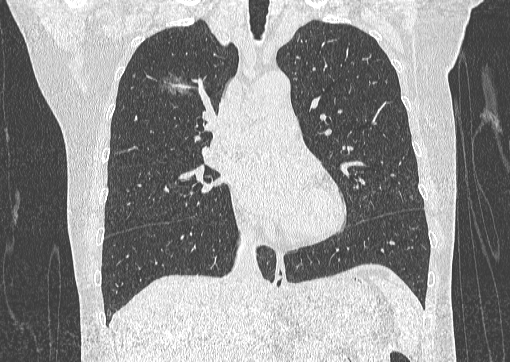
CT of the lungs, coronal reformat, lung window settings.
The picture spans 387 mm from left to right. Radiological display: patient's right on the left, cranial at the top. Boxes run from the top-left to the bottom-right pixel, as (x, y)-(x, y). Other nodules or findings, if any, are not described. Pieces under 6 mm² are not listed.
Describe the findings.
Nodule in the upper right lung, surrounded by aerated lung, about 26 x 24 mm in this plane. Primary lung cancer should be considered.
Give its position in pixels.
Its bounding box is (160, 71)-(190, 99).